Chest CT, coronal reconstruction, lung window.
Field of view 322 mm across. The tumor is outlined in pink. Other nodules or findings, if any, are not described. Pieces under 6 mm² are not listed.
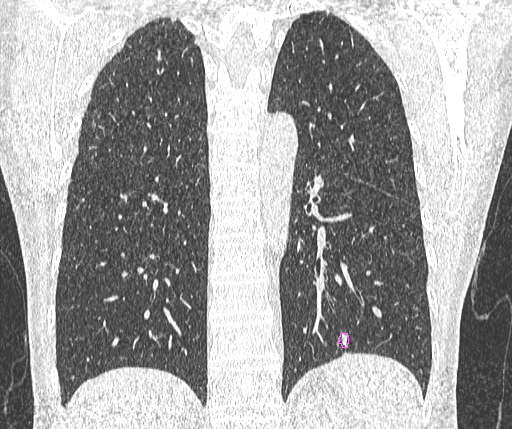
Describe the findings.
Nodule within the lower left lung, with aerated lung around it, about 9 x 7 mm in this plane. Only the margin of the tumor lies in this plane.